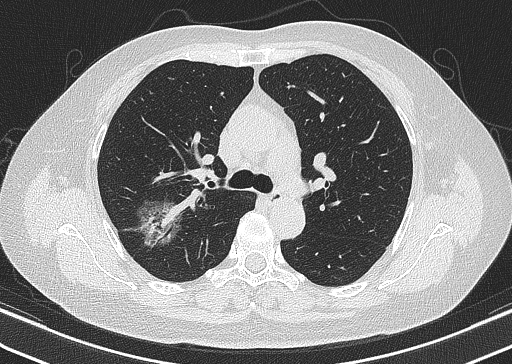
Thoracic CT, axial image, lung window settings.
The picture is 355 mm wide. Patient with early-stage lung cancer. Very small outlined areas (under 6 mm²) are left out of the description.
- Findings: There is a mass within the right lung, with aerated lung around it, toward the back, measuring about 36 by 34 mm on this slice.
- Impression: This is the known early-stage lung cancer.